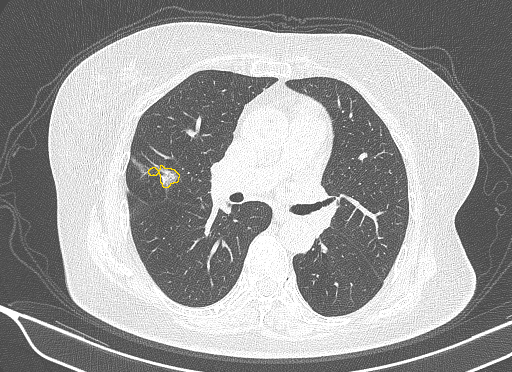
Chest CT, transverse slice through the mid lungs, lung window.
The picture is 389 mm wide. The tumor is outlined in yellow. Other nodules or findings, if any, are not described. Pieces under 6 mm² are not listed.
Two separate areas of tumor are outlined on this slice. The tumor lies in the mid right lung, surrounded by aerated lung. Part 1 measures about 17 by 14 mm. Part 2 measures about 7 x 6 mm. Concerning for primary lung cancer.